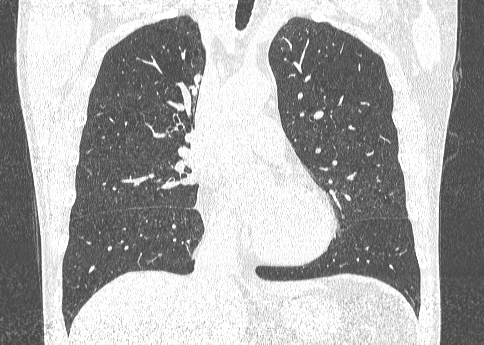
Chest CT, coronal reconstruction, lung window settings.
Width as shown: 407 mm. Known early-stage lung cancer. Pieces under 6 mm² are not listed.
On this image: A nodule is seen within the upper right lung; it measures about 20 x 8 mm here. Only the margin of the tumor lies in this plane.